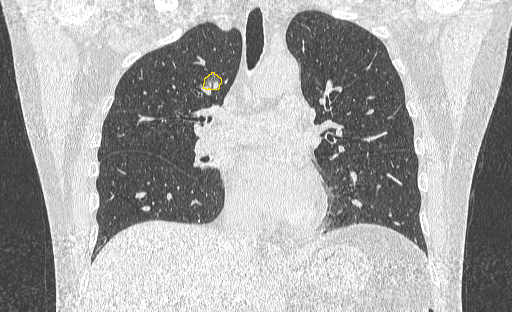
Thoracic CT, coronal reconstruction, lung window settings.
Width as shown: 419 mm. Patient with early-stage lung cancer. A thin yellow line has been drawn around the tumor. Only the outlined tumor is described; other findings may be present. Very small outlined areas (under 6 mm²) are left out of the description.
Description: A nodule is seen within the right lung, with aerated lung around it; it measures about 1.6 x 1.4 cm here.
Impression: In keeping with the known early-stage lung cancer.